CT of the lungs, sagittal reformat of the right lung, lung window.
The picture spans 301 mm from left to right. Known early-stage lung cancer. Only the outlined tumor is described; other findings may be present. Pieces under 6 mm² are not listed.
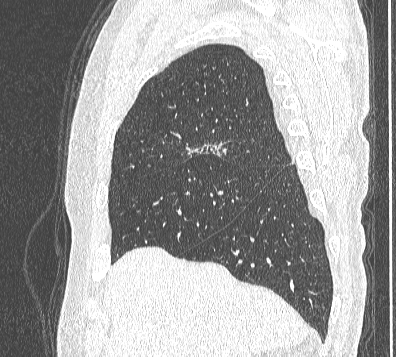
Findings: Mass in the mid right lung, surrounded by aerated lung, about 32 x 16 mm in this plane.
Impression: This is the known early-stage lung cancer.